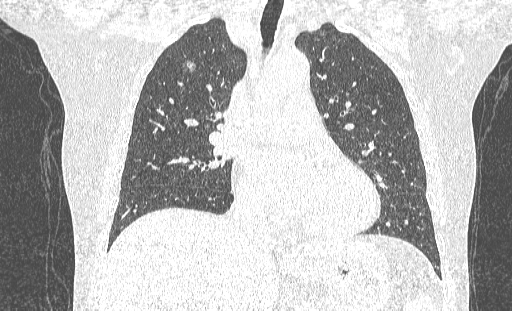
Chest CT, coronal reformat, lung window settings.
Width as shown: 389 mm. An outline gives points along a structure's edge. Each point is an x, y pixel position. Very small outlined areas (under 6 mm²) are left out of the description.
Findings: A nodule is seen within the upper right lung, with aerated lung around it; it measures about 12 x 10 mm here. Its edge follows 186,58 193,59 194,69 192,71 189,70 186,71 184,69 183,63.
Summary: Primary lung cancer should be considered.